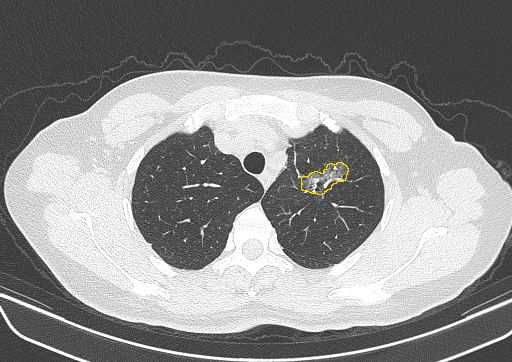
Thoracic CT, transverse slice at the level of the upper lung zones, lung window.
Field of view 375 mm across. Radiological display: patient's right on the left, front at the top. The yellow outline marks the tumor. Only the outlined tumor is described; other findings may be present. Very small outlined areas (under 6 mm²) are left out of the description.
FINDINGS: A mass is seen within the upper left lung, with aerated lung around it; it measures about 3.6 x 1.8 cm here.
Summary: Concerning for primary lung cancer.